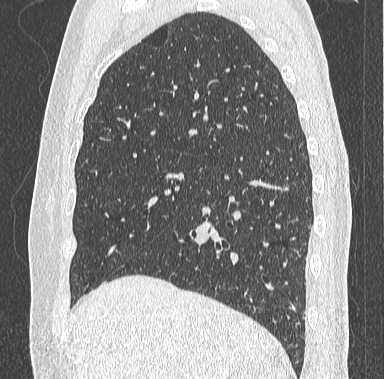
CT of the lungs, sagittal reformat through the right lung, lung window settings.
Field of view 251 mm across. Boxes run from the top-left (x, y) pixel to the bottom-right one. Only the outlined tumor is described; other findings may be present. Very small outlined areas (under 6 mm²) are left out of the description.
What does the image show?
There is a nodule in the mid right lung, surrounded by aerated lung, posteriorly, measuring about 14 x 6 mm on this plane. This plane passes near the tumor's edge.
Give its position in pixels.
It lies within (275, 183) to (285, 202).